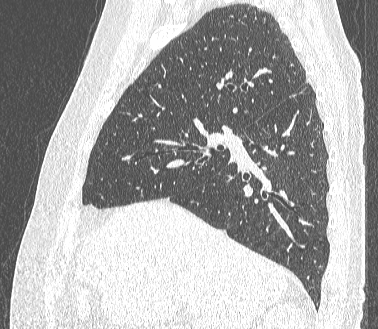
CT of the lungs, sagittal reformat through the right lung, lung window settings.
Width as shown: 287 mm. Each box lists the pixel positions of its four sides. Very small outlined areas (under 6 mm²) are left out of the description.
Description: There is a lesion within the right lung, with aerated lung around it, posteriorly, measuring about 13 by 9 mm on this plane. Only the margin of the tumor lies in this plane. Location on the image: left=263, top=175, right=272, bottom=190.